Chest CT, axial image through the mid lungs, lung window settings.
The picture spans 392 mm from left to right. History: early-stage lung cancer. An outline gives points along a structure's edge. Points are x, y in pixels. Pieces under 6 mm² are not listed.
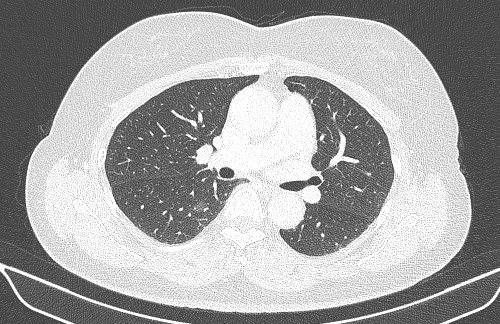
On this image: There is a nodule within the mid right lung, toward the back, measuring about 18 x 10 mm on this slice. Its edge follows 198,199 207,201 206,208 203,210 198,210 195,214 190,214 190,209 197,204.
Summary: In keeping with the known early-stage lung cancer.